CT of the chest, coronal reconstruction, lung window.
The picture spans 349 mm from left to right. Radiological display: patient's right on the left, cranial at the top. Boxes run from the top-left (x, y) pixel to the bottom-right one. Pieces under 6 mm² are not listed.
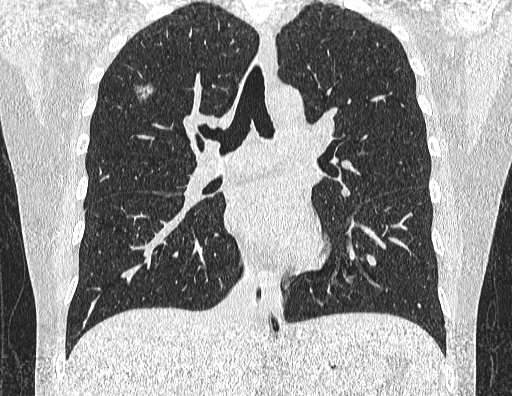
{"findings": "Nodule in the upper right lung, surrounded by aerated lung, about 1.9 x 1.4 cm in this plane.", "position": "(133, 82) to (153, 103).", "impression": "Primary lung cancer should be considered."}